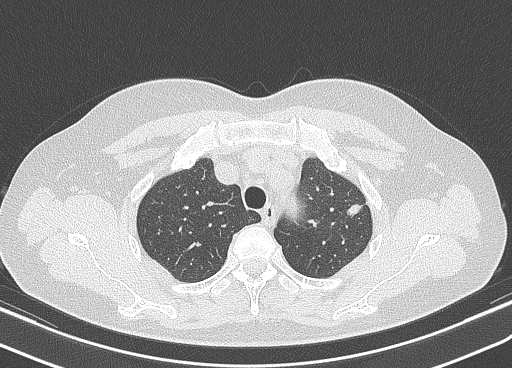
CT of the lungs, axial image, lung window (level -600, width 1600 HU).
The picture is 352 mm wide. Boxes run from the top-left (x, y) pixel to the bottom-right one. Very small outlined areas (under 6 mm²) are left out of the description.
Description: A lesion is seen in the upper left lung, surrounded by aerated lung; it measures about 10 x 8 mm here. This slice lies near the upper end of the tumor. Its bounding box is (347, 204) to (359, 214).